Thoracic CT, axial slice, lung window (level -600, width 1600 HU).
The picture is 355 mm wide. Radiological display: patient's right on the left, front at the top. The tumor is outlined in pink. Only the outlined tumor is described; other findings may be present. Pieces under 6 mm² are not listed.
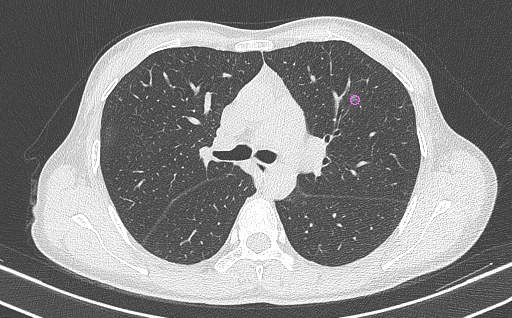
On this image: A nodule is seen in the left lung, surrounded by aerated lung, anteriorly; it measures about 6 by 6 mm here. The tumor is larger on the slices below.